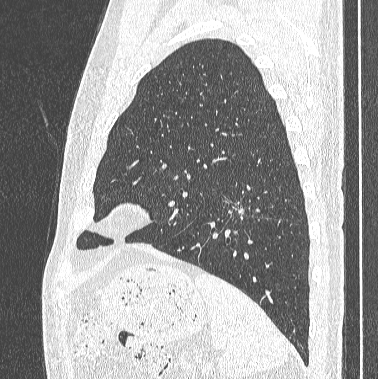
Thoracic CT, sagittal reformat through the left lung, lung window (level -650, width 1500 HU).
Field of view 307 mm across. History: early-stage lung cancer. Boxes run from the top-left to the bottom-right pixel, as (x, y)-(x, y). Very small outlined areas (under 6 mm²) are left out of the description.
Findings: This plane shows a nodule in the left lung, surrounded by aerated lung, about 8 x 8 mm. This plane passes near the tumor's edge. Location on the image: (235, 207)-(243, 216).